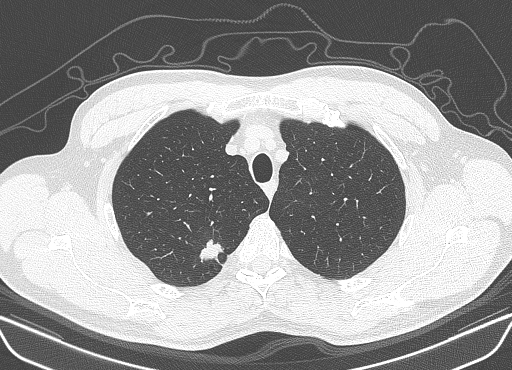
Thoracic CT, axial slice at the level of the upper lung zones, lung window (level -650, width 1500 HU).
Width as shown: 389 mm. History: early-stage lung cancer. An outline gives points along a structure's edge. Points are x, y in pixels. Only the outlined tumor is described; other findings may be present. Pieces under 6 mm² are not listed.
A solid nodule is seen within the upper right lung, posteriorly; it measures about 19 x 17 mm here. Its edge follows (211, 239) (216, 243) (218, 242) (221, 248) (218, 252) (216, 261) (213, 259) (209, 260) (203, 258) (201, 259) (199, 257) (202, 248) (207, 243) (207, 241). In keeping with the known early-stage lung cancer.